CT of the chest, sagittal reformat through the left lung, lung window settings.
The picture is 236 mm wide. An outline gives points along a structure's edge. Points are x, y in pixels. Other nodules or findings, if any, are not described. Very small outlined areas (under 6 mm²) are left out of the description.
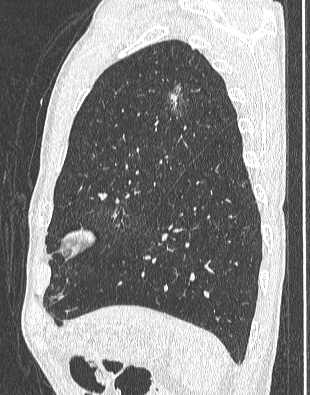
This plane shows a mass in the upper left lung, surrounded by aerated lung, about 32 x 18 mm. Its edge follows 176,83 186,83 187,110 185,113 185,120 183,120 181,123 178,120 175,120 173,116 169,116 169,105 167,103 167,93 174,89. Concerning for primary lung cancer.